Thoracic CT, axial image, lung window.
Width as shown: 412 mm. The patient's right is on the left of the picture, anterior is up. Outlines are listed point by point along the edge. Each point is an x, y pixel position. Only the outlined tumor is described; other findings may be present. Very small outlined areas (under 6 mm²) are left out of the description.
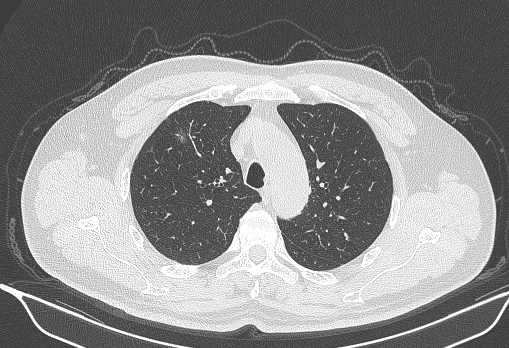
Findings: Nodule within the upper right lung, with aerated lung around it, anteriorly, about 14 by 9 mm in this plane. Outline: 182,127 185,129 184,131 186,134 185,136 186,141 184,143 176,137 178,130.
Conclusion: Concerning for primary lung cancer.